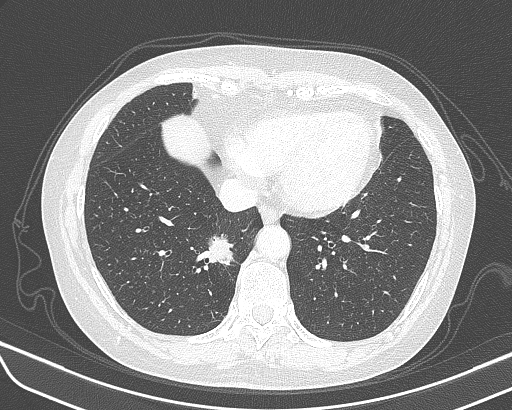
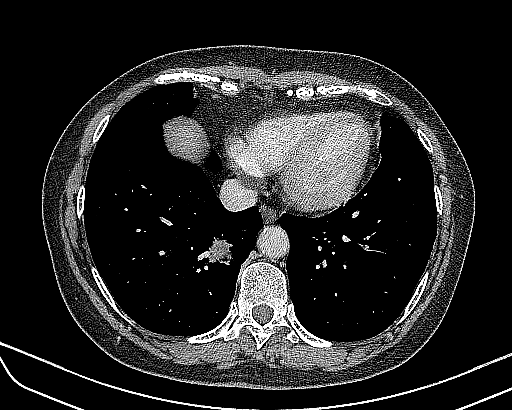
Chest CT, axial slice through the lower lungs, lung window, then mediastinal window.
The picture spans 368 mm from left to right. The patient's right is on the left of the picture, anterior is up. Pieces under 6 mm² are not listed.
Description: There is a solid lesion in the lower right lung, measuring about 2.3 x 2.0 cm on this slice. It has a median attenuation of about 25 HU.
IMPRESSION: Concerning for primary lung cancer.